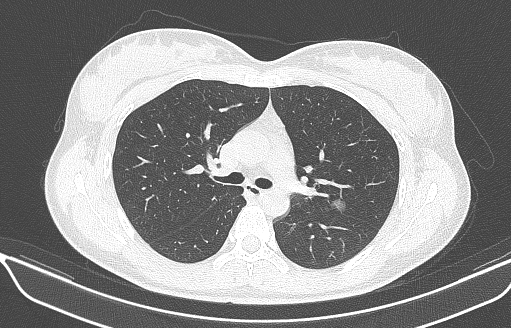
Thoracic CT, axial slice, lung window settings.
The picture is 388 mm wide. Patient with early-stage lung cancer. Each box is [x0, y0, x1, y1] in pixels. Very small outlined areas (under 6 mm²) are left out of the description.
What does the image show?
Nodule in the left lung, surrounded by aerated lung, about 12 x 11 mm in this plane. In keeping with the known early-stage lung cancer.
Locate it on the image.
Its bounding box is [331, 198, 345, 211].